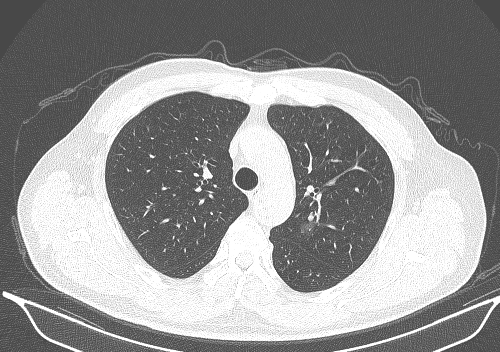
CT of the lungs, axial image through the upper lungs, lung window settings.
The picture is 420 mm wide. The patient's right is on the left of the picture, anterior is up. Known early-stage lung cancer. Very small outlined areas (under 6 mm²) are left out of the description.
{"findings": "Nodule in the upper left lung, surrounded by aerated lung, about 1.8 x 1.5 cm in this plane.", "impression": "In keeping with the known early-stage lung cancer."}